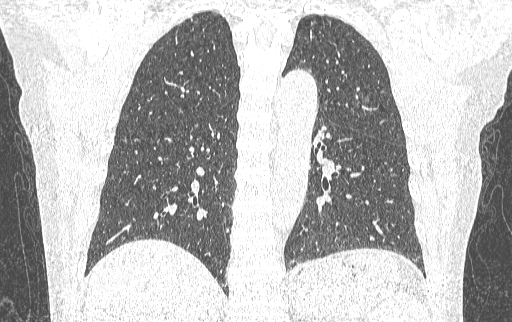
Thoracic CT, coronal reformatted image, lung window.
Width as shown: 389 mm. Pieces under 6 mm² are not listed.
{"findings": "This plane shows a nodule in the left lung, surrounded by aerated lung, about 1.9 x 1.4 cm.", "impression": "Suspicious for primary lung cancer."}